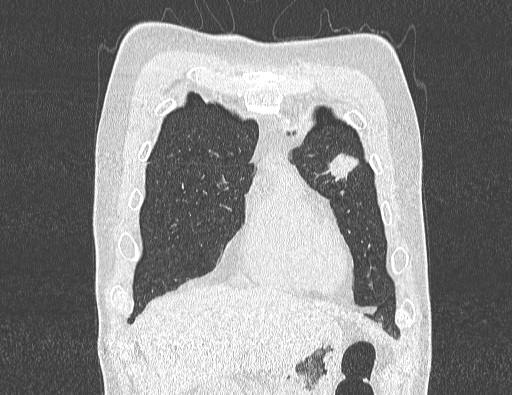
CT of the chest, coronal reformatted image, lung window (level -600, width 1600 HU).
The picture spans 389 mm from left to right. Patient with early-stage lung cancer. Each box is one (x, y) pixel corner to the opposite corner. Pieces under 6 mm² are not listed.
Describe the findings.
There is a solid nodule within the mid left lung, with aerated lung around it, measuring about 2.5 x 2.0 cm on this plane. In keeping with the known early-stage lung cancer.
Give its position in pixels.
It lies within (328, 154) to (357, 181).